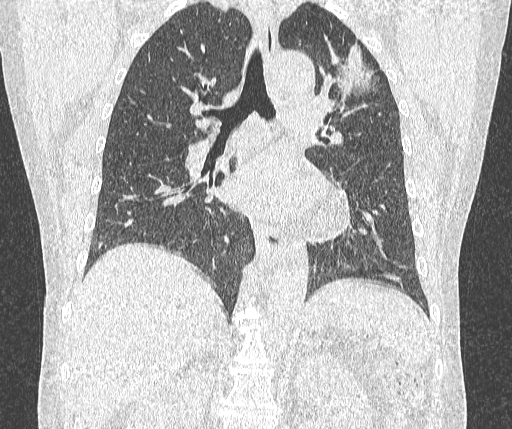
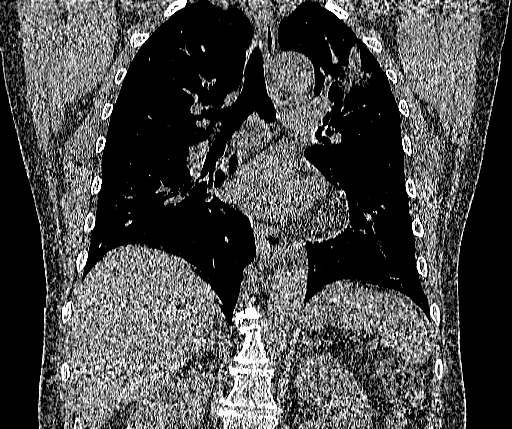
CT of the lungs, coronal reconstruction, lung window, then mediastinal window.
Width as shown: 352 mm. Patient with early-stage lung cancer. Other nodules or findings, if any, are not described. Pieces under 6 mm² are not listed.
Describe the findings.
Mass within the upper left lung, with aerated lung around it, about 3.8 x 2.9 cm in this plane. In keeping with the known early-stage lung cancer.